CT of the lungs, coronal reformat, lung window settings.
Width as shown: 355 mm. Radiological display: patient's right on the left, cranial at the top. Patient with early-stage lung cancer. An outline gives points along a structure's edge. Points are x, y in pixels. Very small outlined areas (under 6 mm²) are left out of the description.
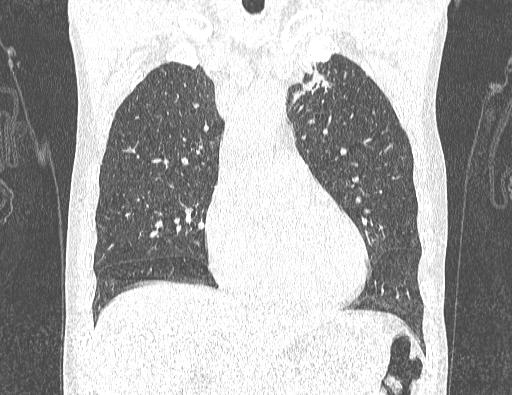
FINDINGS: Nodule in the upper left lung, surrounded by aerated lung, about 20 by 13 mm in this plane. Outline: 314,74 327,74 330,78 330,84 327,88 317,88 314,93 309,94 307,89 304,87 304,84 311,81.
IMPRESSION: This is the known early-stage lung cancer.